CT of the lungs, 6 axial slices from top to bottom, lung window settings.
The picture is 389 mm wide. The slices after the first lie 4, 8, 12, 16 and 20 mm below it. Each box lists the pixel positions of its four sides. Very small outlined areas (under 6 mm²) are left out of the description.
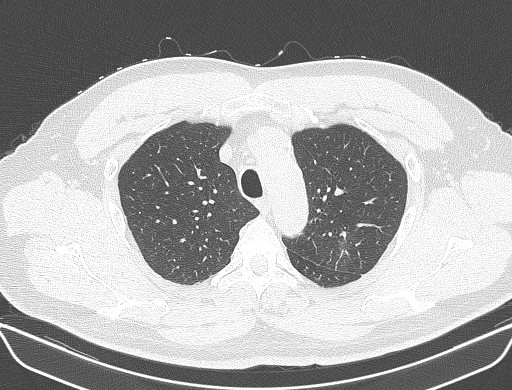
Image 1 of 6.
This slice shows a lesion in the upper left lung, surrounded by aerated lung, toward the back, about 12 x 9 mm. The tumor is larger on the slices below. Location on the image: left=339, top=240, right=348, bottom=253.
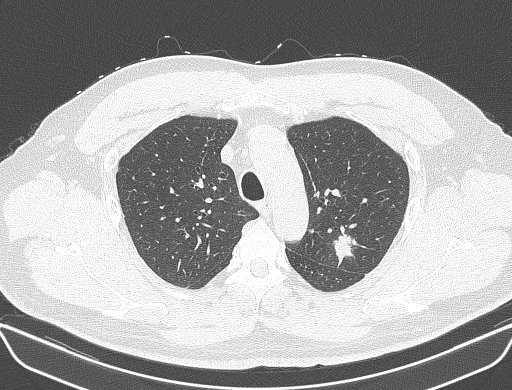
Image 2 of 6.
The solid lesion measures about 25 by 20 mm here. It lies within left=332, top=233, right=355, bottom=263.
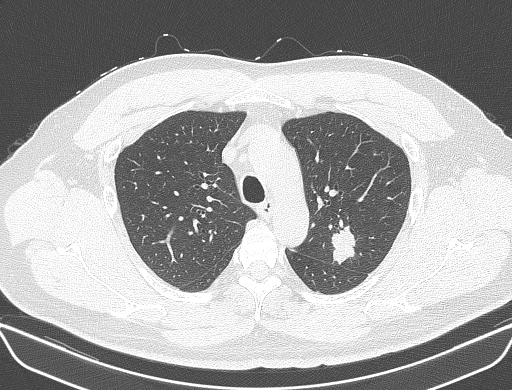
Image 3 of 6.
At this level it is about 3.0 x 2.1 cm. Location on the image: left=331, top=226, right=355, bottom=264.
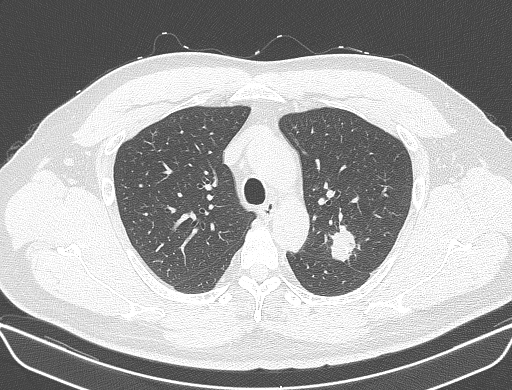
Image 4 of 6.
It measures about 28 x 19 mm on this slice. Location on the image: left=330, top=224, right=354, bottom=260.
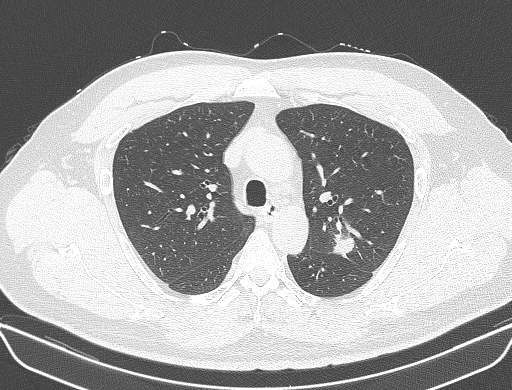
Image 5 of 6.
It measures about 2.5 x 1.8 cm on this slice. Position: left=332, top=226, right=354, bottom=258.
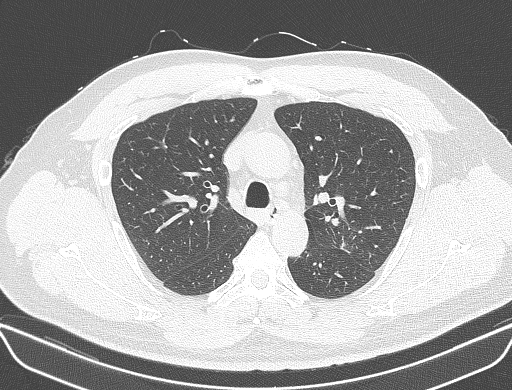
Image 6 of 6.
It measures about 10 x 9 mm on this slice. The tumor is larger on the slices above. Location on the image: left=339, top=240, right=348, bottom=251.
IMPRESSION: The solid mass measures 30 by 21 mm at its widest and spans 22 mm craniocaudally. Concerning for primary lung cancer.